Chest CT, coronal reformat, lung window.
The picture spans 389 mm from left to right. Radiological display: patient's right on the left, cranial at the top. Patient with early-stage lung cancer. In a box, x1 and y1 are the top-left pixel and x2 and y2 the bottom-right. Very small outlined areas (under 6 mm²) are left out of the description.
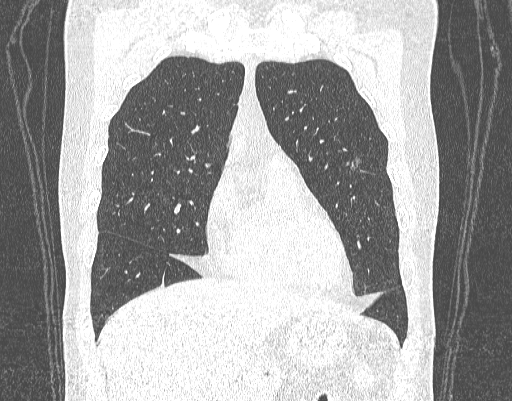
FINDINGS: This plane shows a nodule within the mid left lung, with aerated lung around it, about 13 x 10 mm. Position: x1=346 y1=157 x2=361 y2=170.
Conclusion: This is the known early-stage lung cancer.